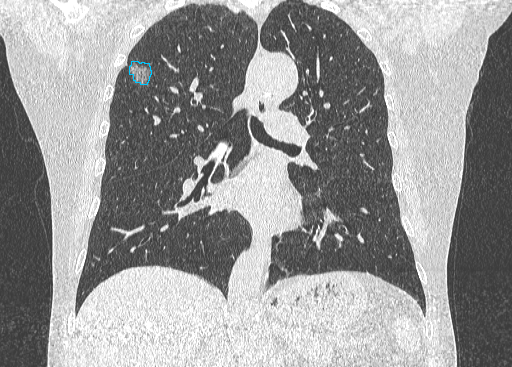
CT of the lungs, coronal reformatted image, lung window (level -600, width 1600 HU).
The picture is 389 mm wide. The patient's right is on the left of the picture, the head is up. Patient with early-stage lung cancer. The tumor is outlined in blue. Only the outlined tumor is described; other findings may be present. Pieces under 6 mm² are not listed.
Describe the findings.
A nodule is seen within the right lung, with aerated lung around it; it measures about 20 by 16 mm here. In keeping with the known early-stage lung cancer.